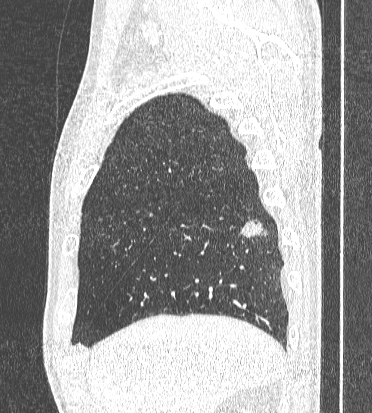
Thoracic CT, sagittal reformat of the right lung, lung window (level -650, width 1500 HU).
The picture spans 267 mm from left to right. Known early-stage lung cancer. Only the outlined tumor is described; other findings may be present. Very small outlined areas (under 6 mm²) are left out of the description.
{"findings": "Nodule in the lower right lung, surrounded by aerated lung, posteriorly, about 19 by 17 mm in this plane.", "impression": "This is the known early-stage lung cancer."}